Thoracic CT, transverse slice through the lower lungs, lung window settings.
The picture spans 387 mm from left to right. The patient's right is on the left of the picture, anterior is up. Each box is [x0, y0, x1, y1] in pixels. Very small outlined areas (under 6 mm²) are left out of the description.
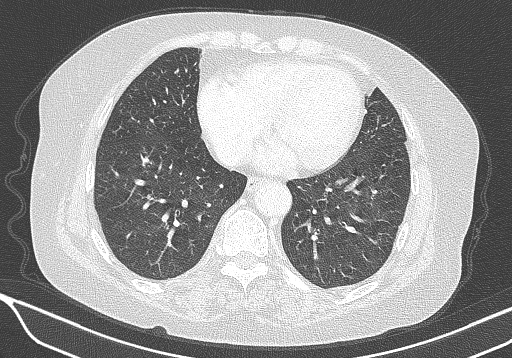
There is a nodule within the lower left lung, with aerated lung around it, posteriorly, measuring about 8 by 5 mm on this slice. The tumor is larger on the slices above. Location on the image: [377, 233, 382, 243].